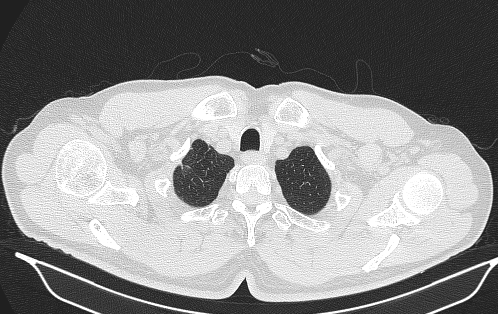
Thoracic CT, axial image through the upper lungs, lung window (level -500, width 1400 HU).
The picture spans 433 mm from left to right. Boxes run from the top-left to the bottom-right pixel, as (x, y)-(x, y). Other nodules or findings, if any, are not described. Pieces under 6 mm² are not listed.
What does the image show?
Nodule in the upper right lung, surrounded by aerated lung, about 1.2 x 1.2 cm in this plane. The tumor is larger on the slices below.
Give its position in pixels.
Location on the image: (180, 163)-(193, 175).